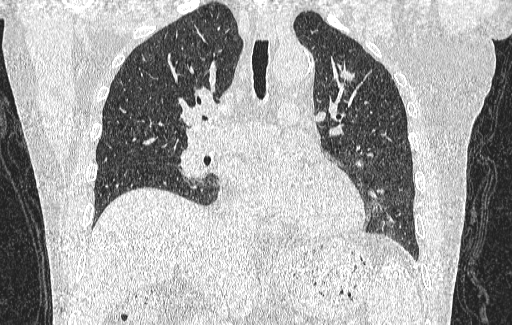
Thoracic CT, coronal reconstruction, lung window.
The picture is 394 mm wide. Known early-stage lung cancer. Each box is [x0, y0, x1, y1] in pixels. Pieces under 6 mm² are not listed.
Description: This plane shows a solid nodule within the upper left lung, about 14 x 11 mm. Its bounding box is [339, 66, 354, 82].
Summary: This is the known early-stage lung cancer.